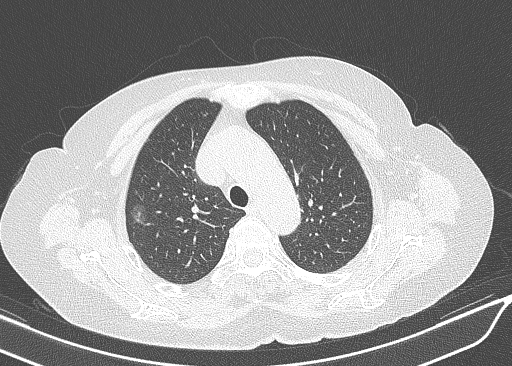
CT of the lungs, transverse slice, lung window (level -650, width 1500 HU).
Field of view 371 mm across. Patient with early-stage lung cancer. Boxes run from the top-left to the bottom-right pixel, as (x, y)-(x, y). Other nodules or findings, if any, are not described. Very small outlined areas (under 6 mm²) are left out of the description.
Findings: Ground-glass nodule in the upper right lung, surrounded by aerated lung, about 1.4 x 1.2 cm in this plane. It lies within (132, 206)-(146, 223).
Summary: In keeping with the known early-stage lung cancer.